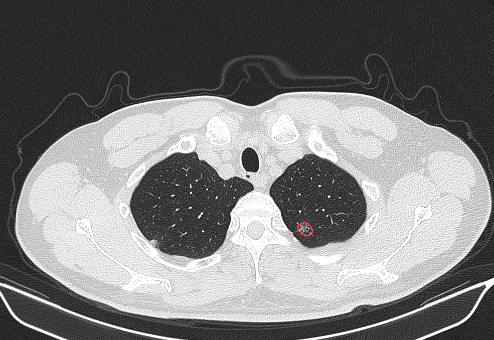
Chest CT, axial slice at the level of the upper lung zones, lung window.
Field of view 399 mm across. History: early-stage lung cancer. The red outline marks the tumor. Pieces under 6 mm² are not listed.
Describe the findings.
There is a nodule in the upper left lung, surrounded by aerated lung, posteriorly, measuring about 12 x 9 mm on this slice. The tumor is larger on the slices below.